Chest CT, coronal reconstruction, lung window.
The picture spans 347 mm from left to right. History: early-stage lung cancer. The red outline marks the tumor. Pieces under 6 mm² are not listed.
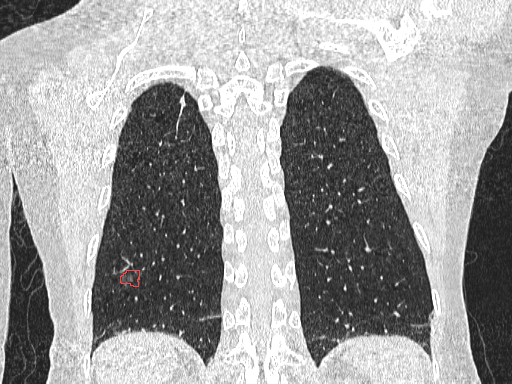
On this image: There is a nodule within the lower right lung, with aerated lung around it, measuring about 1.4 x 1.2 cm on this plane. Only the margin of the tumor lies in this plane.